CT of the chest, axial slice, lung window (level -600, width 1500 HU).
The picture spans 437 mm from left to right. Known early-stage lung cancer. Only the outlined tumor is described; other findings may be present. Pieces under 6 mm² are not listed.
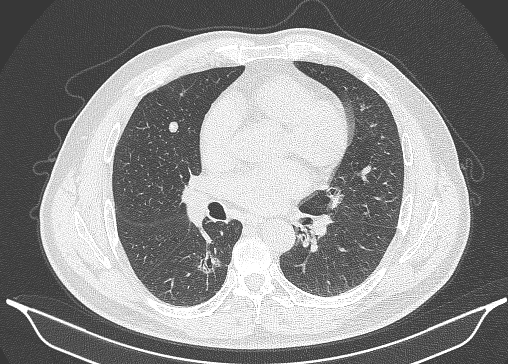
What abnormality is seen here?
A nodule is seen within the mid right lung, posteriorly; it measures about 22 x 20 mm here. In keeping with the known early-stage lung cancer.